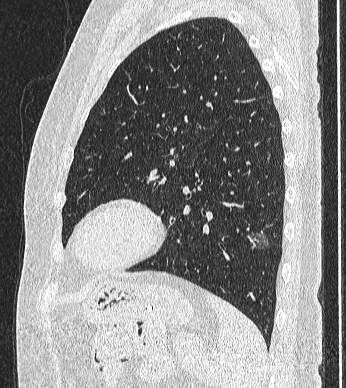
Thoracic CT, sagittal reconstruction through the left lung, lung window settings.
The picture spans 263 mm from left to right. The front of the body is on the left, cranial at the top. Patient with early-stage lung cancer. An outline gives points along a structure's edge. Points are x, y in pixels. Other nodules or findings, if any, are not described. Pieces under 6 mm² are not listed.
A nodule is seen in the lower left lung, surrounded by aerated lung, toward the back; it measures about 20 by 20 mm here. Its edge follows 258,230 260,232 266,232 268,240 267,249 265,249 263,252 260,252 259,250 255,250 253,252 252,250 249,250 250,238 248,236 248,233 257,232. In keeping with the known early-stage lung cancer.